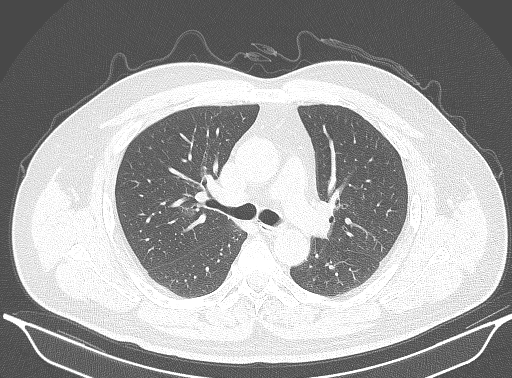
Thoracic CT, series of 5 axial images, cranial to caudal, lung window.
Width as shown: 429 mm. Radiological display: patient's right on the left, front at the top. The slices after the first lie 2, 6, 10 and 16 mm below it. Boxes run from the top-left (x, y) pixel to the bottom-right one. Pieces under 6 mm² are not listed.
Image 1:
Nodule within the right lung, with aerated lung around it, about 13 x 9 mm in this plane. This slice lies near the upper end of the tumor. Position: (182, 206) to (196, 216).
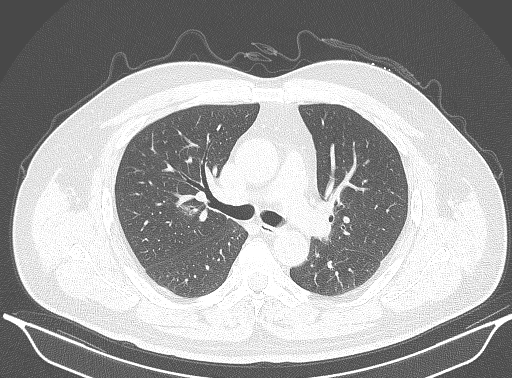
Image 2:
The nodule measures about 1.6 x 1.1 cm here.
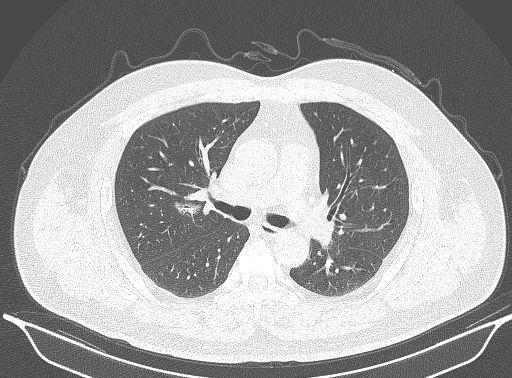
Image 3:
There is a nodule in the right lung, measuring about 2.4 x 1.3 cm on this slice.
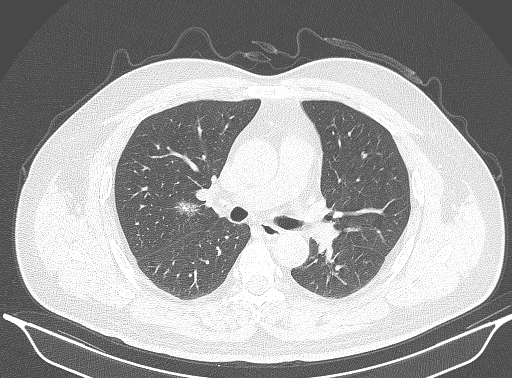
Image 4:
Nodule in the right lung, surrounded by aerated lung, about 23 x 15 mm in this plane.
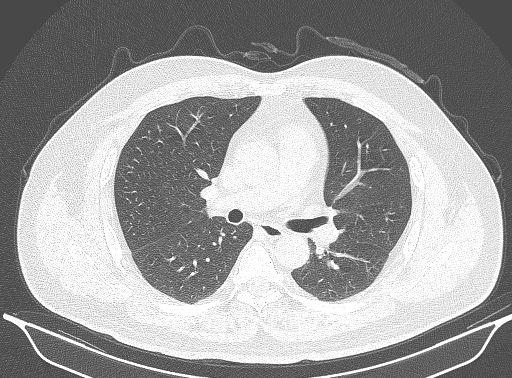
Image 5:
There is a nodule in the mid right lung, surrounded by aerated lung, measuring about 11 x 7 mm on this slice. The tumor is larger on the slices above. It lies within (182, 203) to (192, 213).
IMPRESSION: Nodule measuring 23 by 15 mm on its widest slice and 19 mm from top to bottom, volume about 2.9 mL. Concerning for primary lung cancer.